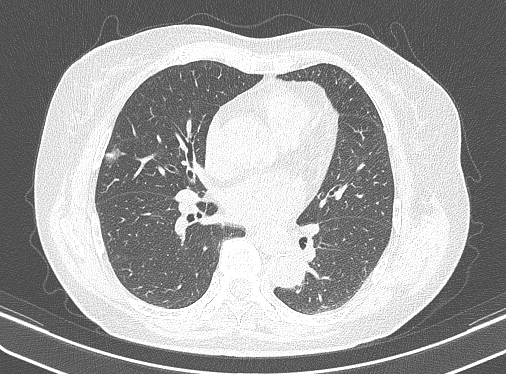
CT of the chest, transverse slice, lung window settings.
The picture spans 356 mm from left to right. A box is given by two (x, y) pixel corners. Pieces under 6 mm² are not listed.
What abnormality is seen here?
There is a nodule within the right lung, measuring about 12 x 10 mm on this slice. Suspicious for primary lung cancer.
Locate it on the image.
Location on the image: (106, 149)-(121, 161).